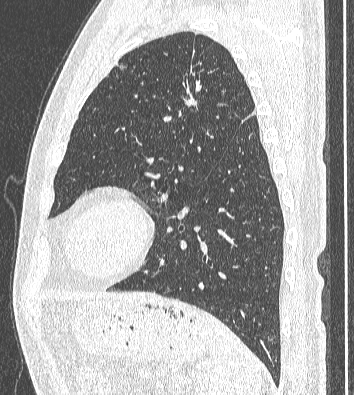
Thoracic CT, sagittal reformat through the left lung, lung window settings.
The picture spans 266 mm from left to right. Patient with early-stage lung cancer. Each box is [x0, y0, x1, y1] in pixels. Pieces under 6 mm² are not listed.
FINDINGS: Nodule in the upper left lung, surrounded by aerated lung, toward the front, about 8 by 8 mm in this plane. Location on the image: [118, 64, 127, 72].
IMPRESSION: In keeping with the known early-stage lung cancer.